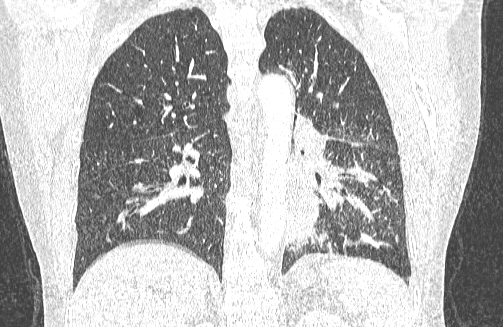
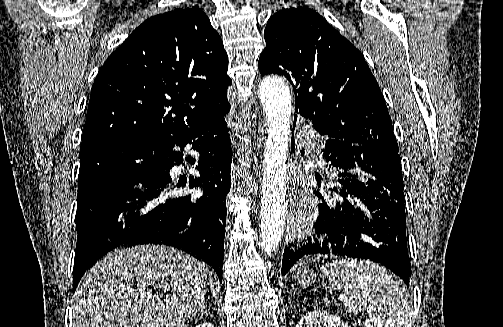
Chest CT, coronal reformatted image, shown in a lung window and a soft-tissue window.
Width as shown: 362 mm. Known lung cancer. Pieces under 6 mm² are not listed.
- Findings: There is a solid mass within the lower left lung, measuring about 55 x 30 mm on this plane.
- Appearance: It has a median attenuation of about 75 HU.
- Impression: This is the known lung cancer.